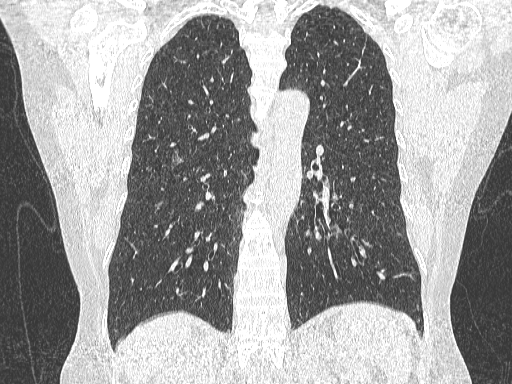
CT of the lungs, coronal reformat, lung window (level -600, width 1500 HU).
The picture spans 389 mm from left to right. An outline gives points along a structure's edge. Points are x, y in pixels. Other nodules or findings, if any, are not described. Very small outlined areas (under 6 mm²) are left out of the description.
Description: This plane shows a ground-glass nodule in the mid right lung, surrounded by aerated lung, about 1.5 x 1.2 cm. Its outline runs through 175,149 183,150 185,154 185,160 183,164 180,164 179,166 174,166 171,162 171,155.
Summary: Primary lung cancer should be considered.